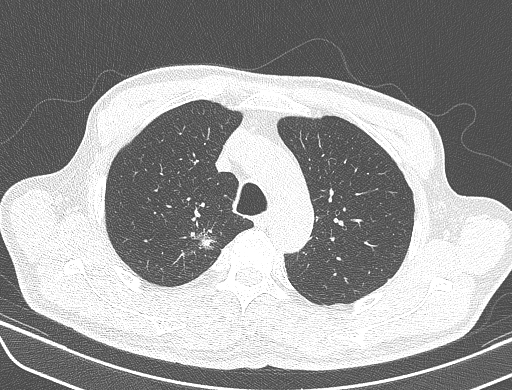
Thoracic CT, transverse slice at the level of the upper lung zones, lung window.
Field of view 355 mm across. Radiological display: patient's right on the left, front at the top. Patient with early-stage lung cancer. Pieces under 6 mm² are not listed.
{"findings": "A lesion is seen in the upper right lung; it measures about 1.8 x 1.6 cm here.", "impression": "This is the known early-stage lung cancer."}